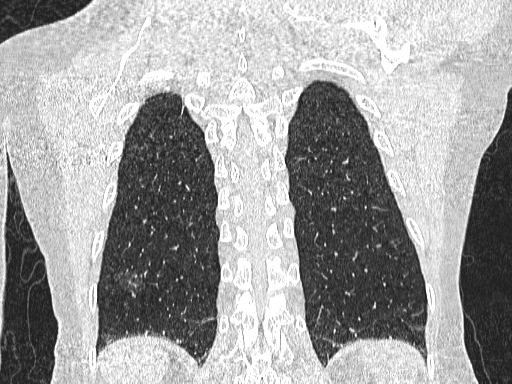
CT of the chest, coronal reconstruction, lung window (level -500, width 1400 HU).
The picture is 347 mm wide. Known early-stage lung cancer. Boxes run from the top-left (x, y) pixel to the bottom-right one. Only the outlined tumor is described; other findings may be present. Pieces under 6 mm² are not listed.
On this image: Ground-glass nodule within the lower right lung, with aerated lung around it, about 20 by 16 mm in this plane. Location on the image: (116, 269) to (143, 293).
Impression: This is the known early-stage lung cancer.